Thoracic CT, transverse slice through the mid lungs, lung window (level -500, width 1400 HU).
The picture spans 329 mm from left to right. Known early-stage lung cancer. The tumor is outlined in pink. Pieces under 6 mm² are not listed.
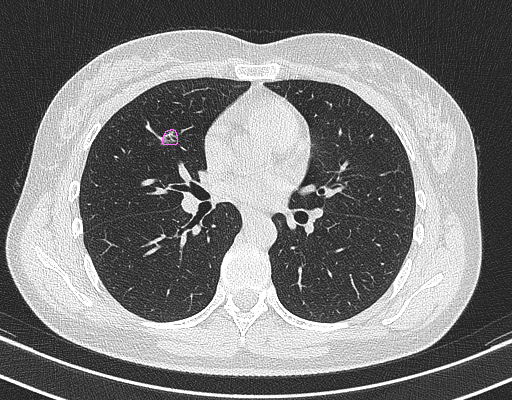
A nodule is seen within the mid right lung, with aerated lung around it, anteriorly; it measures about 1.1 x 1.0 cm here. This is the known early-stage lung cancer.